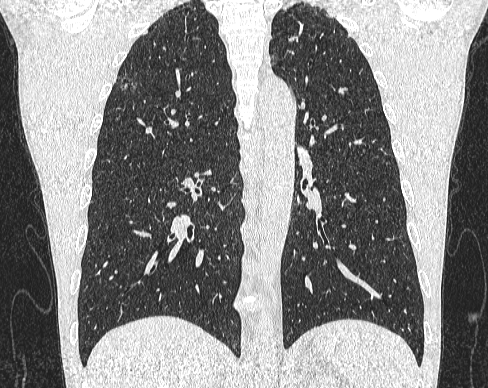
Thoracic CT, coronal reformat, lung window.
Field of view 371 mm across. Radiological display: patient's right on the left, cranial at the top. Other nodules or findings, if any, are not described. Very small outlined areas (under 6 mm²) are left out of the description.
Description: Nodule within the upper right lung, with aerated lung around it, about 17 by 14 mm in this plane.
IMPRESSION: Primary lung cancer should be considered.